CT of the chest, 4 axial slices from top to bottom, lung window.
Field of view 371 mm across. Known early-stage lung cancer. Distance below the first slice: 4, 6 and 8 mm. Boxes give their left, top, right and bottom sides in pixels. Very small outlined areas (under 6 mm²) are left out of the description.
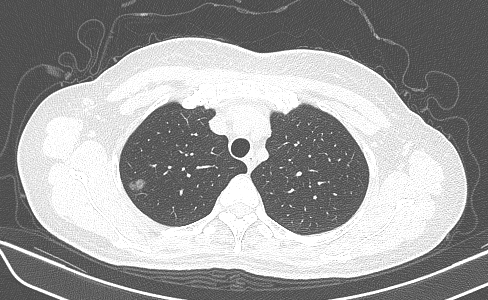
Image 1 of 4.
There is a nodule within the upper right lung, with aerated lung around it, measuring about 1.4 x 1.0 cm on this slice. Its bounding box is left=128, top=178, right=145, bottom=189.
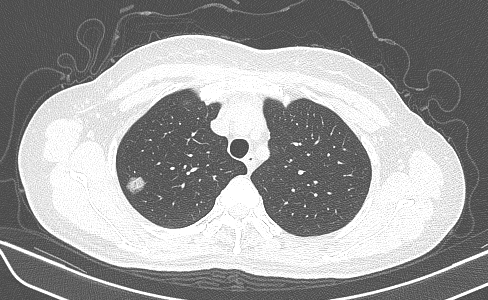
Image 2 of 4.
The nodule measures about 1.6 x 1.4 cm here. Its bounding box is left=126, top=176, right=145, bottom=193.
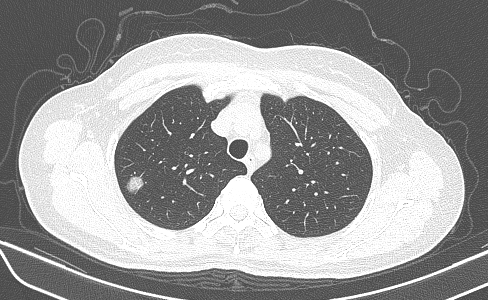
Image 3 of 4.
The nodule measures about 15 by 13 mm here. Location on the image: left=126, top=176, right=143, bottom=192.
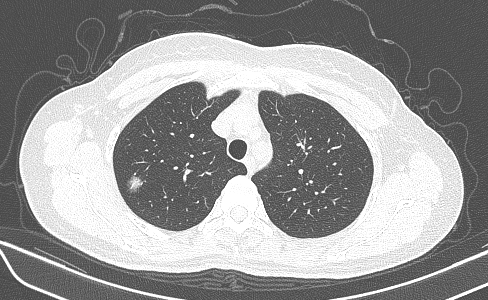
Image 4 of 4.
It measures about 13 x 13 mm on this slice. It lies within left=127, top=176, right=143, bottom=192.
IMPRESSION: Nodule measuring 16 x 14 mm on its widest slice and 16 mm from top to bottom, volume about 1.5 mL. In keeping with the known early-stage lung cancer.